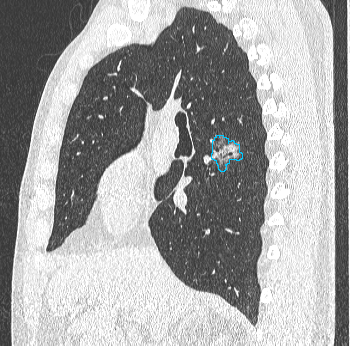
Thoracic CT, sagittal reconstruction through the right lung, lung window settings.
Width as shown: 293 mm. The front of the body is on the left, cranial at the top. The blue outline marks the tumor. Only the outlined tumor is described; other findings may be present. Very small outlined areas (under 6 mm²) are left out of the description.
{"findings": "Nodule in the mid right lung, surrounded by aerated lung, posteriorly, about 3.0 x 2.5 cm in this plane.", "impression": "Concerning for primary lung cancer."}